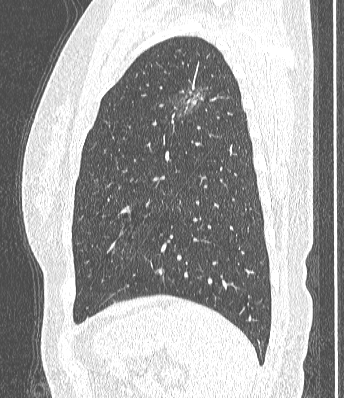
Thoracic CT, sagittal reformatted image of the left lung, lung window.
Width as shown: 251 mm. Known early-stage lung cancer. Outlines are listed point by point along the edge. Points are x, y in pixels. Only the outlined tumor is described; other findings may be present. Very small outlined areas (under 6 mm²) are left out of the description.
There is a mass in the upper left lung, surrounded by aerated lung, measuring about 35 x 21 mm on this plane. Its outline runs through (205, 82) (211, 85) (210, 98) (208, 101) (203, 105) (200, 105) (194, 113) (186, 113) (183, 117) (176, 116) (176, 107) (172, 103) (176, 93) (178, 93) (183, 86) (188, 88) (191, 84) (201, 85). This is the known early-stage lung cancer.